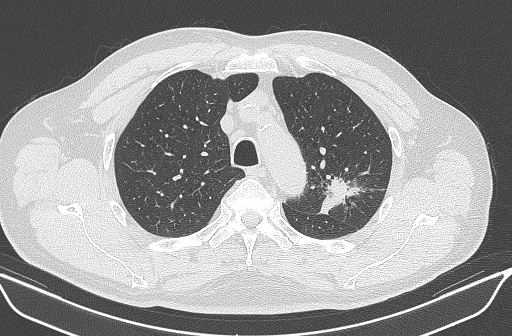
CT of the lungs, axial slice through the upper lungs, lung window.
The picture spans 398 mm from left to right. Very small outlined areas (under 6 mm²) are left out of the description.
There is a mass within the upper left lung, with aerated lung around it, posteriorly, measuring about 4.0 x 2.4 cm on this slice. Concerning for primary lung cancer.